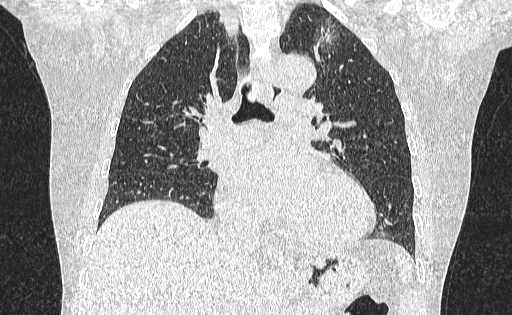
Thoracic CT, coronal reformatted image, lung window settings.
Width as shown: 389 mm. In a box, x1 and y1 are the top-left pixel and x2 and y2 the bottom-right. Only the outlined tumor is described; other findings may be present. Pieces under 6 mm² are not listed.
Description: Nodule in the upper left lung, about 31 x 20 mm in this plane. It lies within x1=314 y1=14 x2=339 y2=54.
Impression: Suspicious for primary lung cancer.